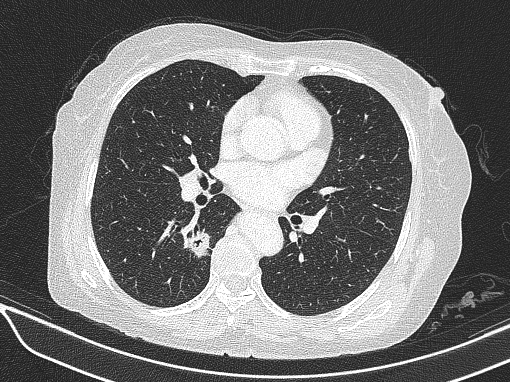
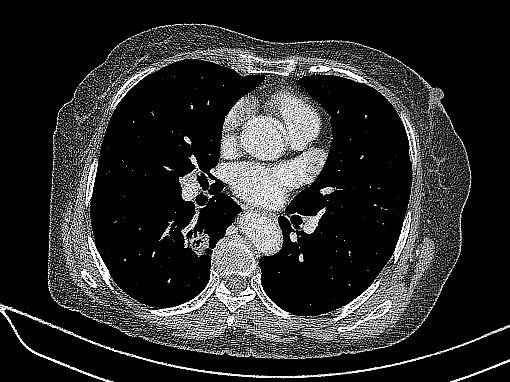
CT of the lungs, axial image at the level of the middle lung zones, shown in a lung window and a soft-tissue window.
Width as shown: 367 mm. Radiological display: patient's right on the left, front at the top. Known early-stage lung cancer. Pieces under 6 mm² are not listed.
FINDINGS: Solid nodule in the mid right lung, posteriorly, about 24 x 22 mm in this plane.
IMPRESSION: In keeping with the known early-stage lung cancer.